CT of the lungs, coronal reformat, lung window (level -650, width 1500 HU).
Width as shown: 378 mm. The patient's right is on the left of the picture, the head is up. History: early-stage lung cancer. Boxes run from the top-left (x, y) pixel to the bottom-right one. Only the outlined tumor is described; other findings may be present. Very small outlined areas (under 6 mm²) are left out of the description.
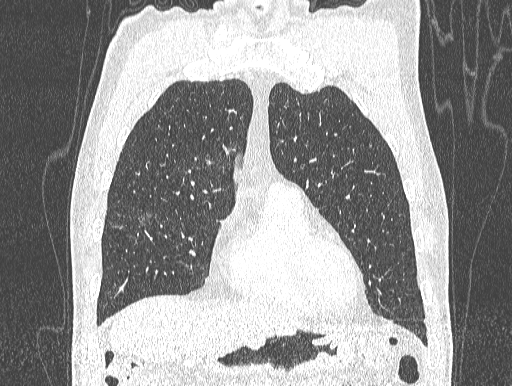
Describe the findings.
There is a lesion within the lower right lung, with aerated lung around it, measuring about 10 by 8 mm on this plane. Only the margin of the tumor lies in this plane.
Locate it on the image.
Position: (141, 217) to (153, 225).